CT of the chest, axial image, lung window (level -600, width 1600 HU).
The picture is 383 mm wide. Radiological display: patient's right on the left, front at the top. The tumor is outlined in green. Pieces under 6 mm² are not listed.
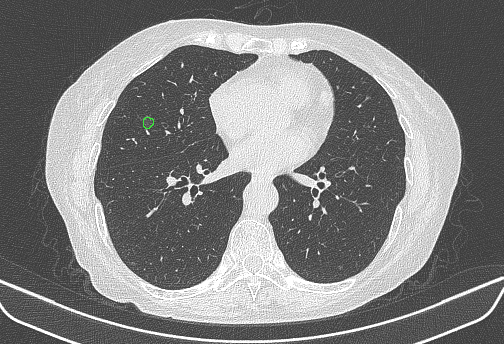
A nodule is seen within the right lung, with aerated lung around it; it measures about 8 x 7 mm here. This slice lies near the upper end of the tumor.